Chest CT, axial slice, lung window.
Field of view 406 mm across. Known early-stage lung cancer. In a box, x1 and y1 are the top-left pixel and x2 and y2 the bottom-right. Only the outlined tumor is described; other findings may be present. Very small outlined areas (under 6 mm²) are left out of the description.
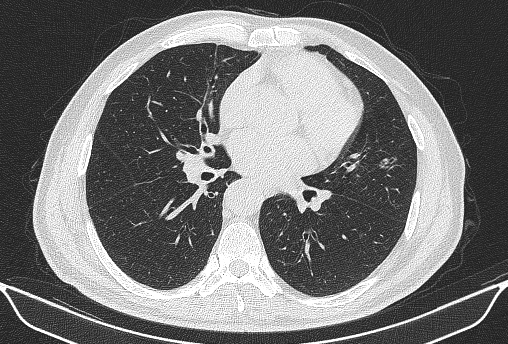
This slice shows a nodule in the mid left lung, surrounded by aerated lung, about 1.6 x 1.1 cm. Its bounding box is x1=379 y1=156 x2=396 y2=169. In keeping with the known early-stage lung cancer.